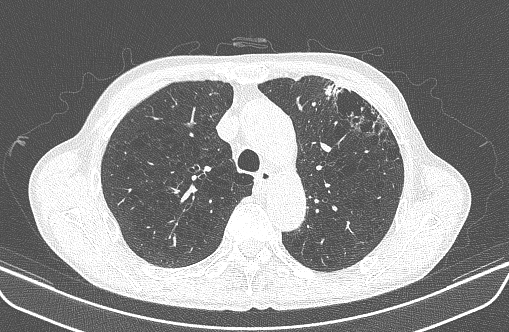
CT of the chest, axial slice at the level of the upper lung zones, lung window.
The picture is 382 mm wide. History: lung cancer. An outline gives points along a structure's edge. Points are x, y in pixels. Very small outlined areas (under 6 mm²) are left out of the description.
There is a mass within the upper left lung, toward the front, measuring about 6.8 x 2.4 cm on this slice. Outline: 326,81 333,82 340,89 349,89 353,93 357,94 365,103 369,104 374,110 376,110 387,122 392,131 392,140 387,144 376,144 356,133 340,113 334,112 329,108 328,103 320,92 321,85. In keeping with the known lung cancer.